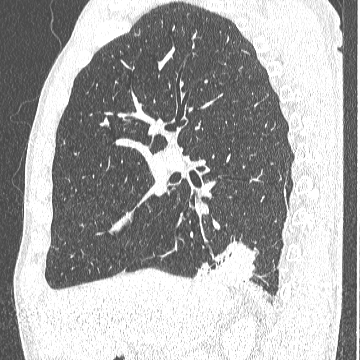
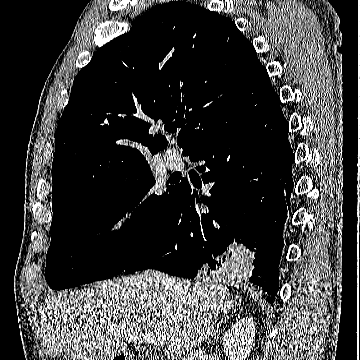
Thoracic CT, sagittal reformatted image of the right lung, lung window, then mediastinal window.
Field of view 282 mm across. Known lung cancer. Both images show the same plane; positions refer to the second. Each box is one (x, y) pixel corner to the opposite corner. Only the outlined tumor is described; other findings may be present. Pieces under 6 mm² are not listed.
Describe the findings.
This plane shows a solid mass in the lower right lung, toward the back, about 5.2 x 4.0 cm. This is the known lung cancer.
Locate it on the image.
Location on the image: (195, 236) to (256, 284).